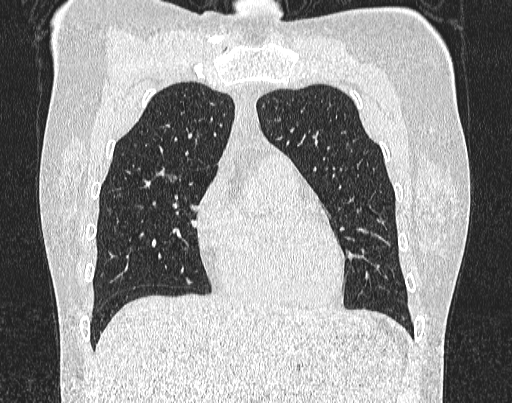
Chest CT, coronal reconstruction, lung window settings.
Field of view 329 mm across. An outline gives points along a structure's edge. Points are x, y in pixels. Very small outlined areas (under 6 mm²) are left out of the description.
{"findings": "The outlined tumor is cut in two separate parts on this plane. The tumor lies within the mid right lung, with aerated lung around it. Part 1 measures about 8 x 6 mm. Part 2 measures about 5 by 5 mm. Only the margin of the tumor lies in this plane.", "position": "Part 1. Outline: 167,174 174,174 175,181 169,180 167,178. Part 2. Outline: 161,170 164,171 164,176 159,175 159,171."}